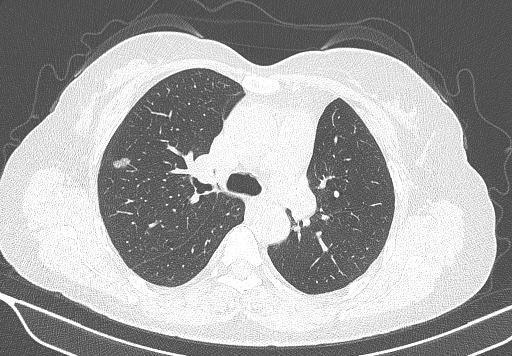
CT of the lungs, axial image, lung window settings.
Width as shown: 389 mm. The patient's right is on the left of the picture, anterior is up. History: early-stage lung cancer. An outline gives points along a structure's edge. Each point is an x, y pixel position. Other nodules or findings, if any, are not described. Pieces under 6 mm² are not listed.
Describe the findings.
This slice shows a nodule within the right lung, with aerated lung around it, about 15 by 10 mm. This is the known early-stage lung cancer.
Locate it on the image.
Its outline runs through 122,157 129,158 128,163 130,166 128,168 125,167 122,169 112,164 114,161.